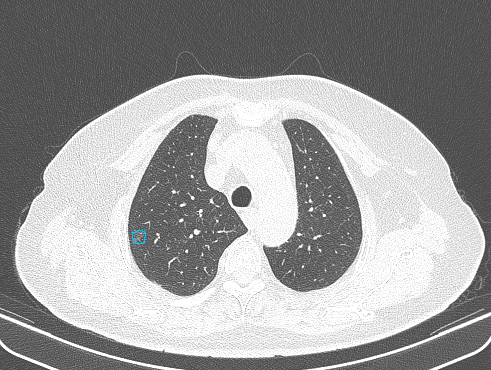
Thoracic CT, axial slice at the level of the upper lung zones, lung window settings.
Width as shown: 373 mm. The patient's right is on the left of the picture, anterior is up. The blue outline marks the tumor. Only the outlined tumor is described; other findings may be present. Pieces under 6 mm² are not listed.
- Findings: A nodule is seen within the upper right lung, with aerated lung around it; it measures about 10 by 10 mm here. The tumor is larger on the slices below.